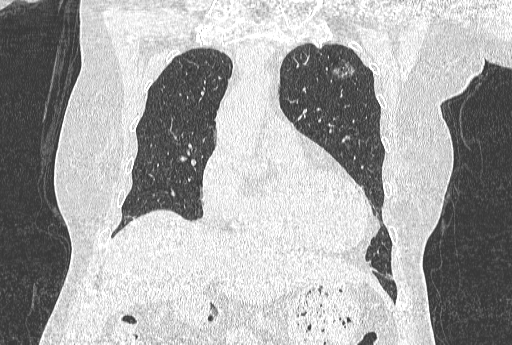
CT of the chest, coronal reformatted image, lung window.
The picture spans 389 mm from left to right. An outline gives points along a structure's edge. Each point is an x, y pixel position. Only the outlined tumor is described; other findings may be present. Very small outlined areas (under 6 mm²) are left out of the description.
Nodule in the upper left lung, surrounded by aerated lung, about 20 x 14 mm in this plane. Its edge follows 343,63 355,64 356,70 353,75 353,78 344,77 342,79 337,79 335,75 332,75 332,70 334,69 335,66 341,66. Primary lung cancer should be considered.